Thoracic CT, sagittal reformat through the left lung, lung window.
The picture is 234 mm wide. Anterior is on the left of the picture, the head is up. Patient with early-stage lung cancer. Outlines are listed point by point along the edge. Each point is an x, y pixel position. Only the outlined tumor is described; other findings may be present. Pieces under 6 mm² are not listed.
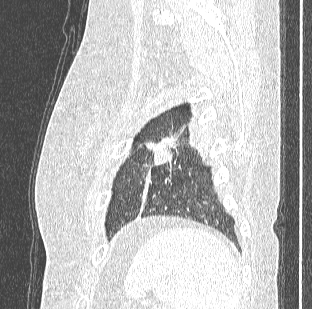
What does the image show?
There is a solid lesion within the left lung, with aerated lung around it, measuring about 28 x 22 mm on this plane. In keeping with the known early-stage lung cancer.
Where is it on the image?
Its outline runs through (169, 133) (172, 137) (175, 137) (178, 140) (178, 146) (172, 148) (170, 151) (171, 156) (172, 152) (171, 162) (167, 162) (164, 166) (156, 166) (155, 161) (152, 160) (152, 152) (148, 148) (148, 143) (149, 141) (152, 143) (159, 143) (163, 137) (167, 136).